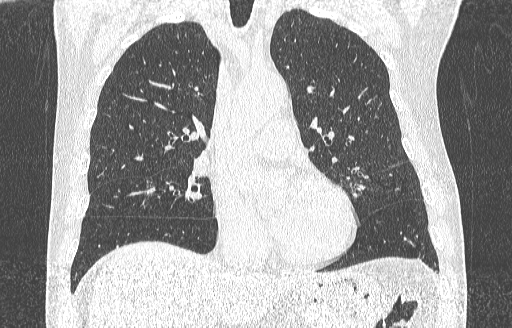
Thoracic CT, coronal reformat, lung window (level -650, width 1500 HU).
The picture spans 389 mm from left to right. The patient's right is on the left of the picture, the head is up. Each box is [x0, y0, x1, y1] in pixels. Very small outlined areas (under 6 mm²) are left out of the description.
{"findings": "This plane shows a nodule in the right lung, surrounded by aerated lung, about 14 x 12 mm.", "position": "[142, 179, 155, 195].", "impression": "Primary lung cancer should be considered."}